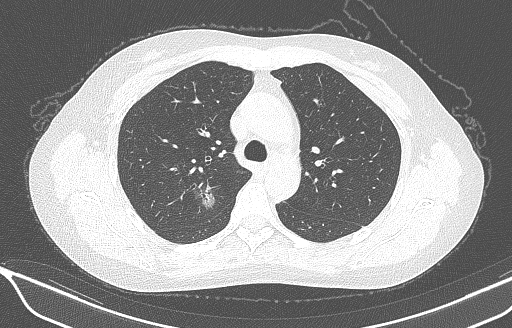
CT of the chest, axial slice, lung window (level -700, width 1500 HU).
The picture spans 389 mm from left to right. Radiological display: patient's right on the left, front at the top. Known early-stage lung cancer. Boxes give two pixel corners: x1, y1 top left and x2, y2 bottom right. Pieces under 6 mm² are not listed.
On this image: A nodule is seen within the right lung, posteriorly; it measures about 20 x 16 mm here. It lies within x1=193 y1=184 x2=215 y2=207.
Conclusion: In keeping with the known early-stage lung cancer.